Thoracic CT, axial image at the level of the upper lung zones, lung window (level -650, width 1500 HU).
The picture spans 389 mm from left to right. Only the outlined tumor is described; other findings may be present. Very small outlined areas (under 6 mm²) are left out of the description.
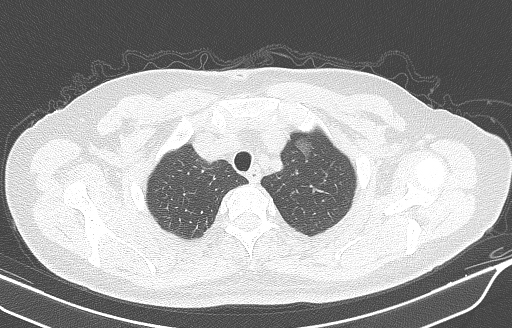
On this image: Nodule in the upper left lung, surrounded by aerated lung, anteriorly, about 18 by 15 mm in this plane.
Conclusion: Suspicious for primary lung cancer.